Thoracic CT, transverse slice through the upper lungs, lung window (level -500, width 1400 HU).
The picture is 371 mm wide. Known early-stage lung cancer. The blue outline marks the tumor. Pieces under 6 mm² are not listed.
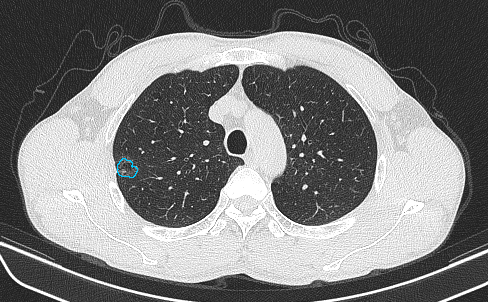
A nodule is seen within the upper right lung, with aerated lung around it; it measures about 15 by 14 mm here. In keeping with the known early-stage lung cancer.